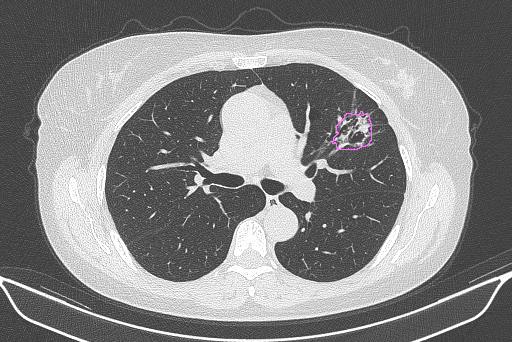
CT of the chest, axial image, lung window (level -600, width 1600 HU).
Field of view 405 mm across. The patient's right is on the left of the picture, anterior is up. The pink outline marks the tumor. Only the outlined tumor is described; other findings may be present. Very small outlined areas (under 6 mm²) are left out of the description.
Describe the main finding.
Mass in the mid left lung, surrounded by aerated lung, about 3.5 x 2.9 cm in this plane. Primary lung cancer should be considered.